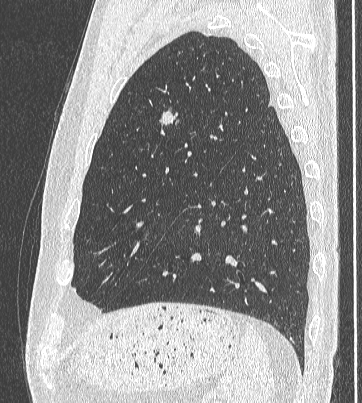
CT of the chest, sagittal reconstruction through the left lung, lung window (level -600, width 1600 HU).
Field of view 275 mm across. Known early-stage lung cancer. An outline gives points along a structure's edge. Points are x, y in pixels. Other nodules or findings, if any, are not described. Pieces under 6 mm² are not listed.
{"findings": "This plane shows a nodule in the left lung, surrounded by aerated lung, about 17 by 15 mm.", "position": "Its outline runs through 169,107 171,108 171,112 174,113 176,117 178,116 180,117 180,120 176,127 164,127 163,122 160,117 161,113 163,113.", "impression": "In keeping with the known early-stage lung cancer."}